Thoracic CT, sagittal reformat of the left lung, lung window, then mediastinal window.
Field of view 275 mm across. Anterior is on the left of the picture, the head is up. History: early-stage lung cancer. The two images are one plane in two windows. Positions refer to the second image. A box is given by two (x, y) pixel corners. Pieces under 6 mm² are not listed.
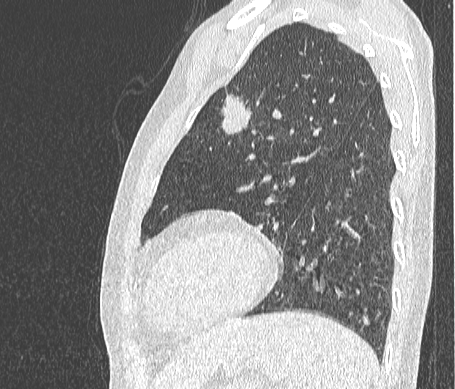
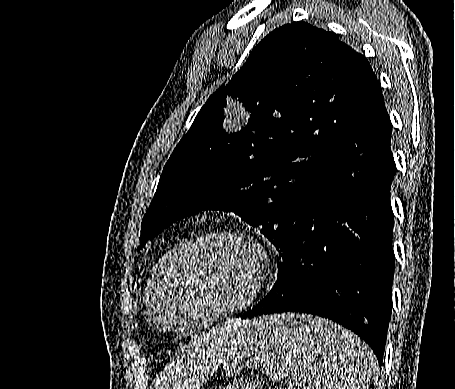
This plane shows a solid nodule within the left lung, with aerated lung around it, anteriorly, about 27 x 19 mm. Location on the image: (221, 94)-(251, 137). In keeping with the known early-stage lung cancer.